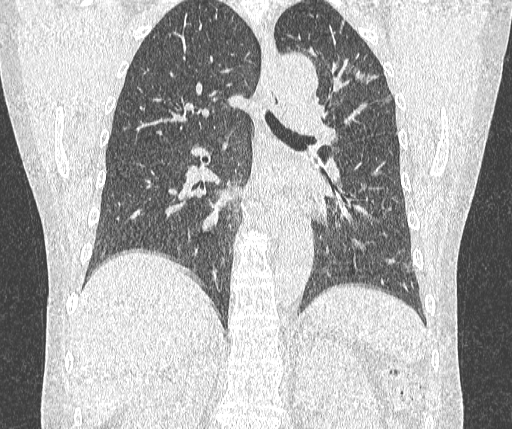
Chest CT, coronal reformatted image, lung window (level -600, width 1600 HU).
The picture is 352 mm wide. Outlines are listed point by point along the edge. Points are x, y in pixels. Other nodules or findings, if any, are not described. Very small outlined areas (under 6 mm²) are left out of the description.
Description: This plane shows a mass within the upper left lung, with aerated lung around it, about 30 by 20 mm. Outline: 344,60 351,60 357,73 365,73 367,76 368,73 374,73 375,78 371,82 360,82 358,80 353,86 345,86 338,91 338,89 335,88 334,83 343,78 342,63.
Summary: Suspicious for primary lung cancer.